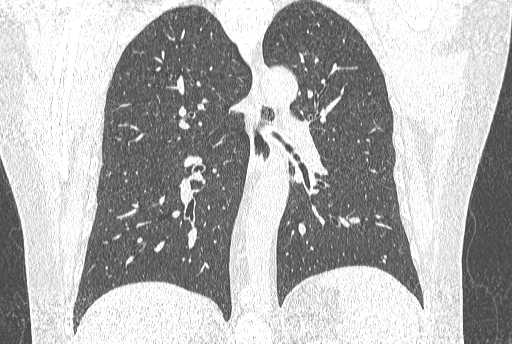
CT of the lungs, coronal reconstruction, lung window.
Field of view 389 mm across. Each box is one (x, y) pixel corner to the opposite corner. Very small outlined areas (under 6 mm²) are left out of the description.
- Findings: Nodule in the upper left lung, surrounded by aerated lung, about 15 by 11 mm in this plane. This plane passes near the tumor's edge.
- Position: Its bounding box is (301, 51) to (319, 63).